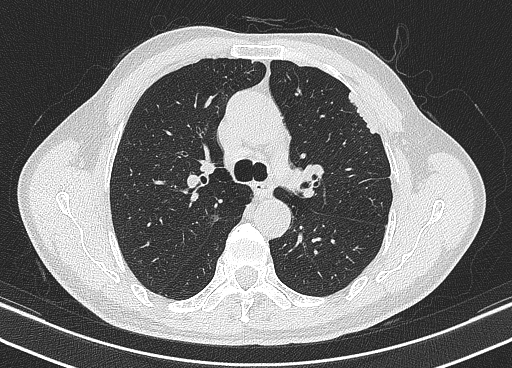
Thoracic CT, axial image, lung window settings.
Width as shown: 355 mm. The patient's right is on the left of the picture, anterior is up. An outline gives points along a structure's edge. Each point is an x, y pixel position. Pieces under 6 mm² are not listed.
- Findings: There is a nodule within the right lung, measuring about 11 x 9 mm on this slice. The tumor is larger on the slices above.
- Position: 205,213 210,213 212,215 217,216 218,220 214,221 212,225 209,225 204,217.